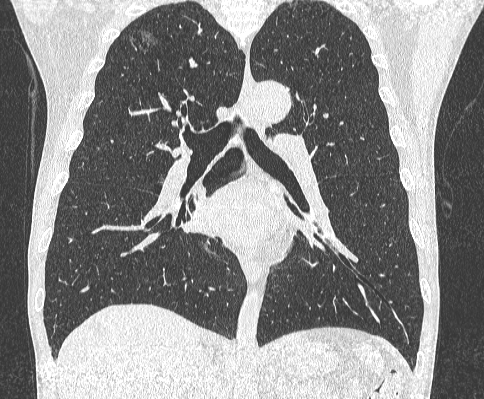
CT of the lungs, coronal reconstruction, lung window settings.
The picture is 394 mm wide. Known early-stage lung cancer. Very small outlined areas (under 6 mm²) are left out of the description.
On this image: There is a lesion within the upper right lung, with aerated lung around it, measuring about 2.3 x 1.9 cm on this plane.
Summary: In keeping with the known early-stage lung cancer.